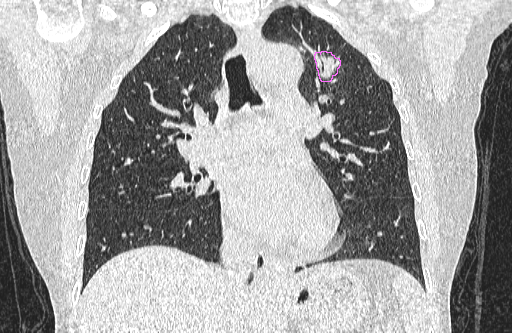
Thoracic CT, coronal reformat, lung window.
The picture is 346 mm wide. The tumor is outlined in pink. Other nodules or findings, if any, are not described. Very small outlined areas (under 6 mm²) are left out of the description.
Description: This plane shows a solid nodule within the upper left lung, with aerated lung around it, about 2.1 x 1.7 cm.
IMPRESSION: Suspicious for primary lung cancer.